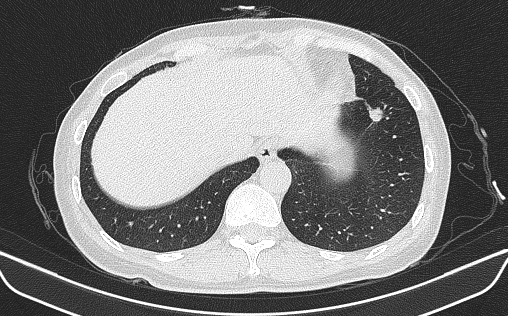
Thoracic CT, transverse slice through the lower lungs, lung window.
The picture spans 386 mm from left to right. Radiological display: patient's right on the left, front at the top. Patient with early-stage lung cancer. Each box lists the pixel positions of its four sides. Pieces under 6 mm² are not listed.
Findings: A solid nodule is seen within the lower left lung, with aerated lung around it, anteriorly; it measures about 14 by 12 mm here. Its bounding box is left=367, top=106, right=383, bottom=122.
Summary: In keeping with the known early-stage lung cancer.